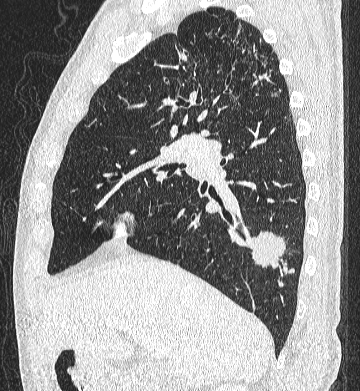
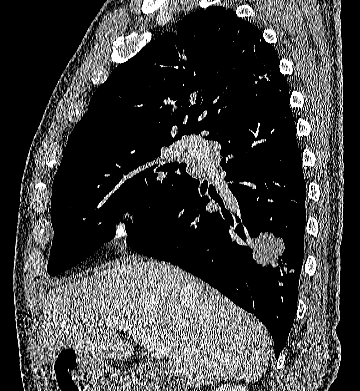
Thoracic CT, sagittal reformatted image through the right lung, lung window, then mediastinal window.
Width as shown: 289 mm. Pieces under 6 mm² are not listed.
Description: This plane shows a solid mass within the lower right lung, with aerated lung around it, toward the back, about 3.4 x 3.1 cm. It has a median CT number of about 40 HU.
Conclusion: Concerning for primary lung cancer.